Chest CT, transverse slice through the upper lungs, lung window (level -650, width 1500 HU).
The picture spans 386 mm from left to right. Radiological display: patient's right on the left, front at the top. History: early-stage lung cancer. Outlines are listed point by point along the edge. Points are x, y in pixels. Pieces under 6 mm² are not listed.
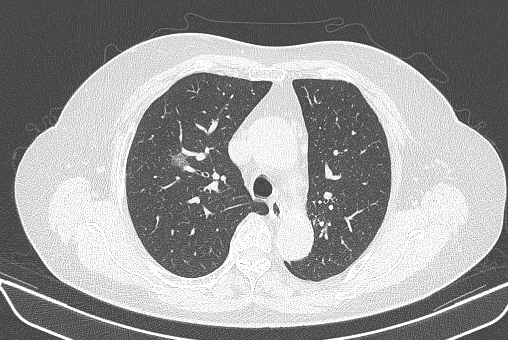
Description: This slice shows a nodule in the upper right lung, surrounded by aerated lung, about 2.3 x 1.6 cm. Its edge follows (171, 148) (174, 153) (180, 149) (185, 150) (185, 155) (187, 153) (189, 154) (188, 155) (191, 158) (188, 159) (187, 163) (191, 166) (190, 170) (185, 171) (183, 169) (183, 172) (181, 167) (177, 168) (175, 165) (171, 164) (168, 154).
IMPRESSION: This is the known early-stage lung cancer.